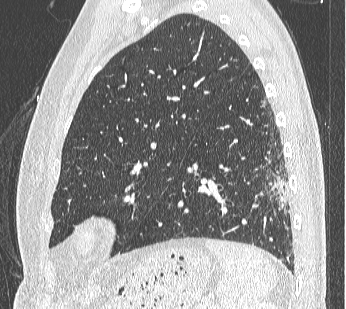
Chest CT, sagittal reformat through the left lung, lung window.
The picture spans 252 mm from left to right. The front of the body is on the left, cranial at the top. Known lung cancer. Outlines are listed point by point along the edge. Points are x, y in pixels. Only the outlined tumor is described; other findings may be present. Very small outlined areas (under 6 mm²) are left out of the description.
- Findings: Lesion within the lower left lung, toward the back, about 14 by 6 mm in this plane. Only the margin of the tumor lies in this plane.
- Position: 284,187 288,189 288,202 286,205 284,205 282,202 282,189.